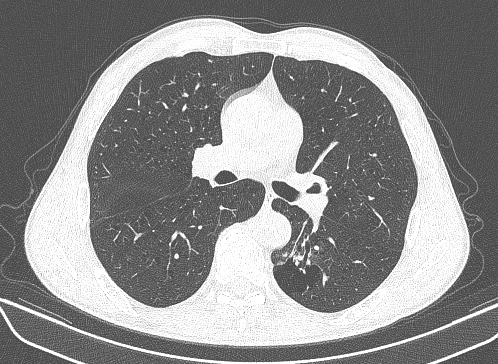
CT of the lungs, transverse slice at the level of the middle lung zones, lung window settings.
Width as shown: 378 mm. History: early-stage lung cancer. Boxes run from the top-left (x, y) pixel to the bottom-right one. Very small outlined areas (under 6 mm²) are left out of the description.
{"findings": "This slice shows a nodule in the mid left lung, surrounded by aerated lung, posteriorly, about 12 by 10 mm. This slice lies near the lower end of the tumor.", "position": "(292, 251) to (306, 263)."}